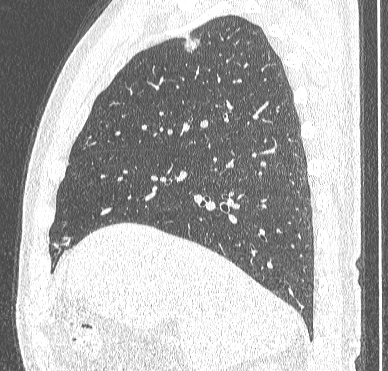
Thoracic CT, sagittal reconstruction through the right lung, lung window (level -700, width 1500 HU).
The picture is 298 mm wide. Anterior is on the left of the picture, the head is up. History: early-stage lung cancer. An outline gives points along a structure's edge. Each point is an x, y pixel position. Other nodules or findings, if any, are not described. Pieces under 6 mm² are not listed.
- Findings: A nodule is seen in the upper right lung, surrounded by aerated lung, toward the front; it measures about 1.5 x 1.3 cm here.
- Position: Its outline runs through 189,36 192,39 194,39 196,36 198,38 198,45 195,50 187,51 184,47 181,46 182,40 187,39.
- Impression: This is the known early-stage lung cancer.